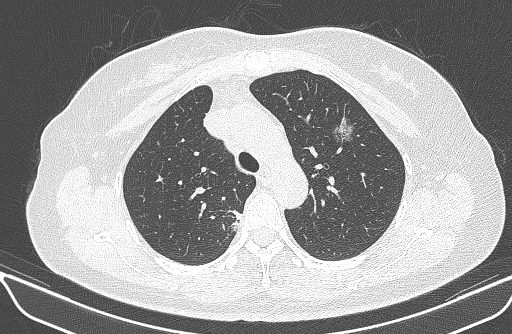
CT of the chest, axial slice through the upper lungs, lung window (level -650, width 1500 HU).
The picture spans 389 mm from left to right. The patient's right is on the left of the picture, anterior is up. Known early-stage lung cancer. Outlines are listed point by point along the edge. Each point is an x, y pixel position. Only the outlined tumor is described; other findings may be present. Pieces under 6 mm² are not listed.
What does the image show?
This slice shows a nodule within the upper left lung, with aerated lung around it, about 2.1 x 1.8 cm. This is the known early-stage lung cancer.
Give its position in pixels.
Its edge follows 342,117 351,118 355,128 354,136 346,143 343,141 338,141 333,134 334,128 333,126 337,123 336,121.